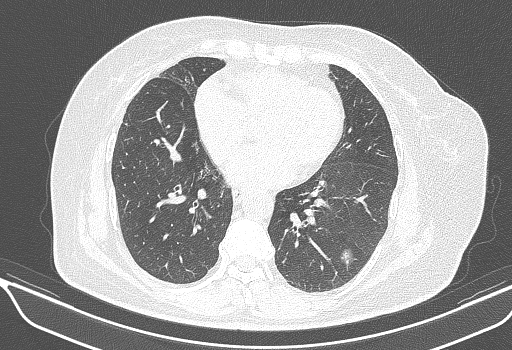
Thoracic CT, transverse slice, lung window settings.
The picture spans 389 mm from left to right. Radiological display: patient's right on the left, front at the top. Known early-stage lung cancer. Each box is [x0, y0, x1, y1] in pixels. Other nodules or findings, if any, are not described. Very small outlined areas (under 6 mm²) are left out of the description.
On this image: There is a nodule in the lower left lung, surrounded by aerated lung, toward the back, measuring about 15 by 12 mm on this slice. Location on the image: [338, 250, 356, 265].
Conclusion: In keeping with the known early-stage lung cancer.